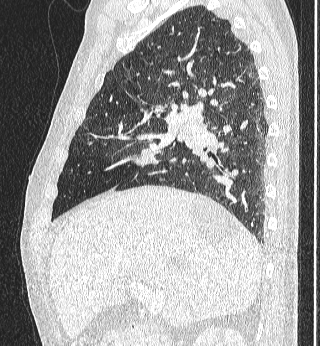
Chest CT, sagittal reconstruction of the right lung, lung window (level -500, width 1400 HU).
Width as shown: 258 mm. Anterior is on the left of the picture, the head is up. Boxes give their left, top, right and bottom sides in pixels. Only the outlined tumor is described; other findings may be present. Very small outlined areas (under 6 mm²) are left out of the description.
{"findings": "A solid nodule is seen in the lower right lung; it measures about 23 x 19 mm here.", "position": "left=134, top=146, right=161, bottom=168.", "impression": "Suspicious for primary lung cancer."}